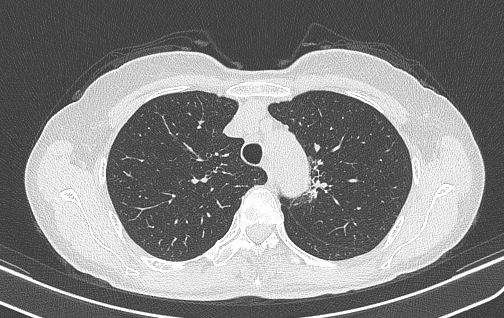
Thoracic CT, axial image through the upper lungs, lung window (level -600, width 1600 HU).
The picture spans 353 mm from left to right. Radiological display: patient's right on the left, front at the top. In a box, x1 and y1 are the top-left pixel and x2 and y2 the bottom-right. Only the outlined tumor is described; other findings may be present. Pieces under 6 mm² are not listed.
This slice shows a mass in the upper left lung, about 32 x 26 mm. It lies within x1=303 y1=158 x2=333 y2=201. Primary lung cancer should be considered.